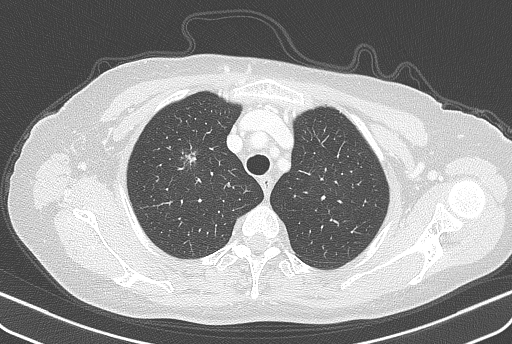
Chest CT, transverse slice through the upper lungs, lung window settings.
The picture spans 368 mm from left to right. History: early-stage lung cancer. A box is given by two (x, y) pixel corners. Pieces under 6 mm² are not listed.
Findings: A nodule is seen within the upper right lung, with aerated lung around it; it measures about 1.8 x 1.3 cm here. Location on the image: (179, 149)-(202, 165).
Summary: This is the known early-stage lung cancer.